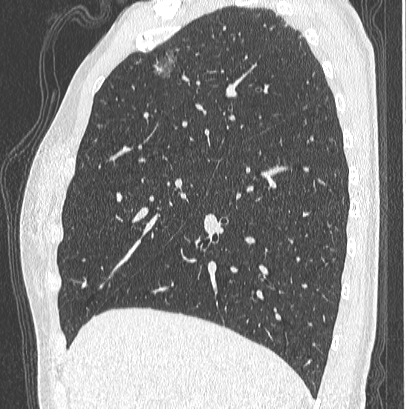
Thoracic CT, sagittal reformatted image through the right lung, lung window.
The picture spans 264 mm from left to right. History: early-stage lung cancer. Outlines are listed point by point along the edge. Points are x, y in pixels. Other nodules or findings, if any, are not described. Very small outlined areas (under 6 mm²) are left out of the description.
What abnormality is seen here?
A nodule is seen in the upper right lung, surrounded by aerated lung, anteriorly; it measures about 22 x 17 mm here. In keeping with the known early-stage lung cancer.
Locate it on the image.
Outline: 165,49 174,49 180,55 180,61 177,63 177,70 174,71 169,77 160,76 159,74 153,73 153,69 156,64 156,58 160,57.